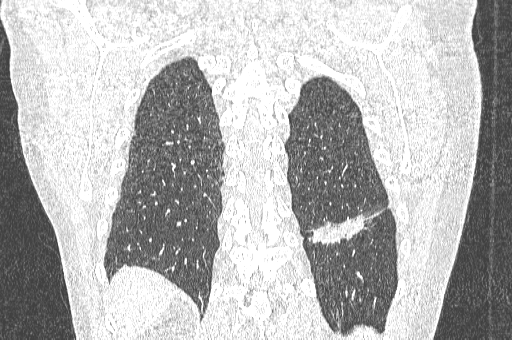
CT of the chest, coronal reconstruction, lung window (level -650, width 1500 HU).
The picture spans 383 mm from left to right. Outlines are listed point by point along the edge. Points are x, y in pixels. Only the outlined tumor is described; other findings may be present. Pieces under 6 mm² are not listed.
{"findings": "There is a mass in the lower left lung, surrounded by aerated lung, measuring about 4.3 x 2.2 cm on this plane.", "position": "357,214 360,214 363,218 363,229 360,229 359,232 354,235 352,240 346,240 345,242 320,242 319,244 313,244 311,231 316,226 324,226 326,221 338,221 340,223 341,221 344,221 346,217 355,217.", "impression": "Concerning for primary lung cancer."}